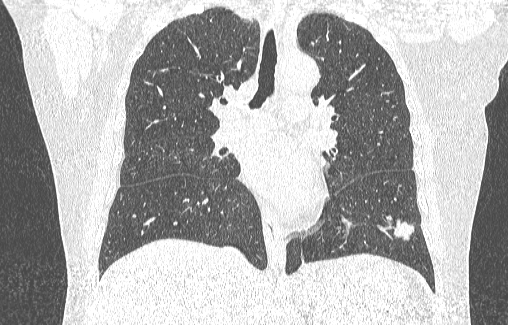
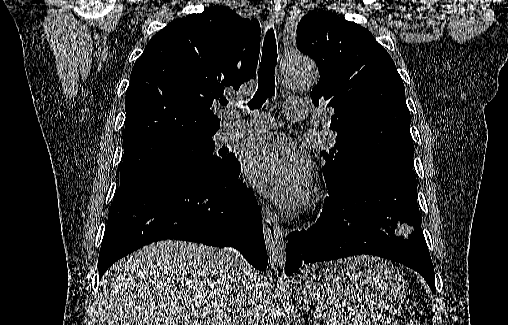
CT of the chest, coronal reformatted image, shown in a lung window and a soft-tissue window.
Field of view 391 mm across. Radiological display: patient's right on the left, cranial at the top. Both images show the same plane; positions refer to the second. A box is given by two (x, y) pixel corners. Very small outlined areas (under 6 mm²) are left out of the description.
There is a solid nodule in the lower left lung, surrounded by aerated lung, measuring about 22 x 16 mm on this plane. It has a median CT number of about 20 HU. It lies within (391, 217)-(414, 241). Primary lung cancer should be considered.